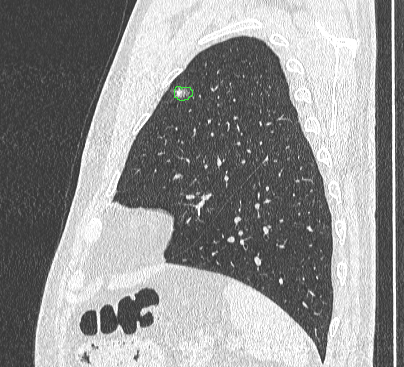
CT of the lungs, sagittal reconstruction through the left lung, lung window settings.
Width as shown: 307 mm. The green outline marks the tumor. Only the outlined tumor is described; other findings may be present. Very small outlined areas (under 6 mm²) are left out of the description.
Findings: This plane shows a nodule in the upper left lung, surrounded by aerated lung, toward the front, about 1.4 x 1.1 cm.
IMPRESSION: Concerning for primary lung cancer.